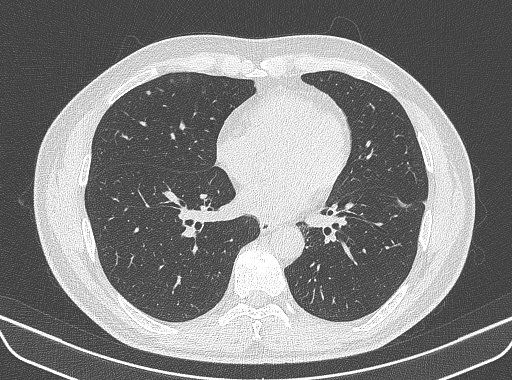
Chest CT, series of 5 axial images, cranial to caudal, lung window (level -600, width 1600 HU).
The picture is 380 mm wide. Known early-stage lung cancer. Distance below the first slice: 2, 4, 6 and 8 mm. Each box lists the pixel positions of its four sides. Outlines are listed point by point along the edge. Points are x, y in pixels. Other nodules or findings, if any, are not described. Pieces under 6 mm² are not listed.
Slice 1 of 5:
There is a nodule within the left lung, with aerated lung around it, measuring about 14 by 7 mm on this slice. Its edge follows (398, 197) (405, 204) (411, 203) (412, 207) (407, 210) (404, 209) (397, 203) (396, 199).
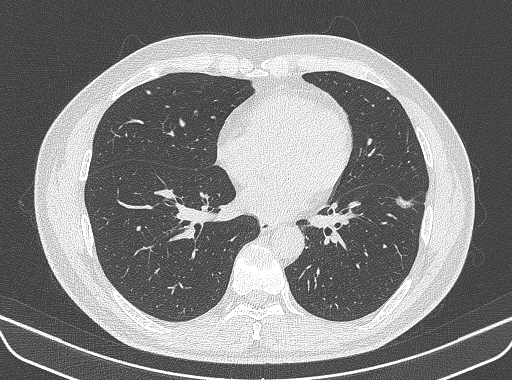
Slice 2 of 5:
It measures about 15 by 12 mm on this slice.
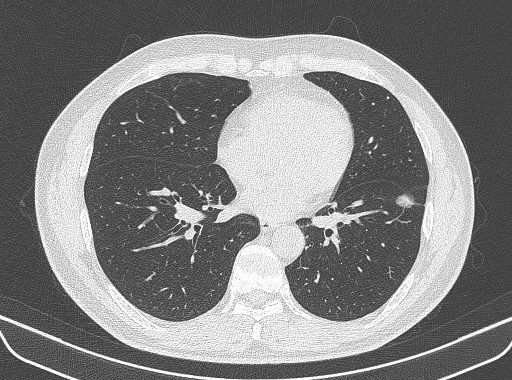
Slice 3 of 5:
The nodule measures about 15 by 12 mm here.
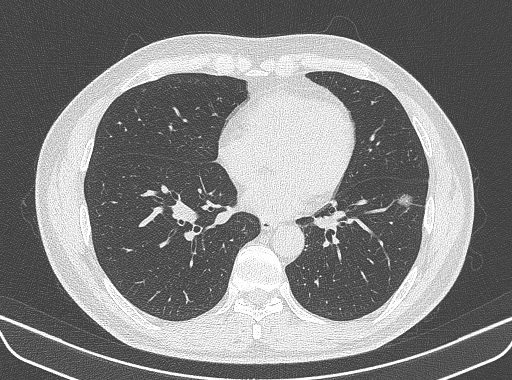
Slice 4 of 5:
The nodule measures about 14 x 12 mm here. Position: left=396, top=194, right=413, bottom=208.
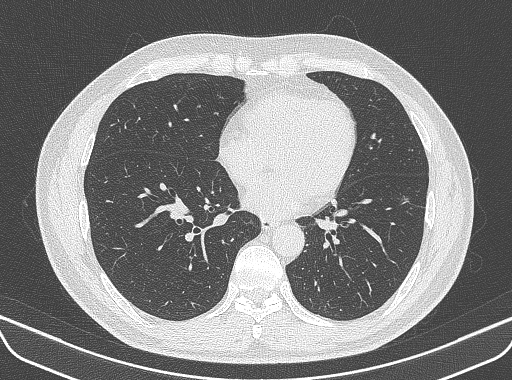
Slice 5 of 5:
At this level it is about 7 x 5 mm. The tumor is larger on the slices above. Location on the image: left=402, top=198, right=409, bottom=205.
Summary: The nodule measures 15 by 12 mm at its widest and spans 12 mm craniocaudally. In keeping with the known early-stage lung cancer.